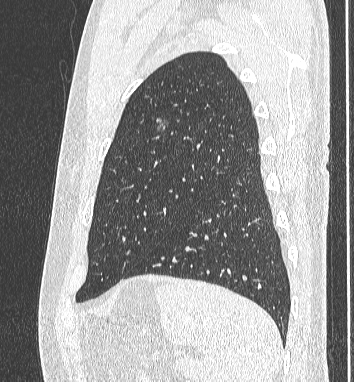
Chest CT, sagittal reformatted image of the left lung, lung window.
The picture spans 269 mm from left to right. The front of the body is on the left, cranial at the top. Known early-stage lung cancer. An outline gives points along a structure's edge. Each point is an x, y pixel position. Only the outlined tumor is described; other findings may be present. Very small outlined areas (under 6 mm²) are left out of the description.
{"findings": "A nodule is seen within the left lung, with aerated lung around it; it measures about 15 x 14 mm here.", "position": "Its edge follows (156, 116) (161, 116) (162, 118) (165, 118) (168, 121) (169, 128) (167, 131) (165, 132) (153, 131) (153, 125).", "impression": "This is the known early-stage lung cancer."}